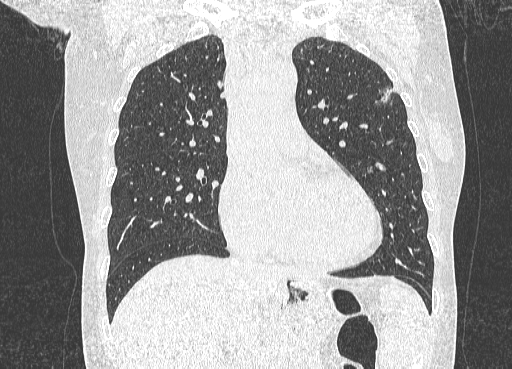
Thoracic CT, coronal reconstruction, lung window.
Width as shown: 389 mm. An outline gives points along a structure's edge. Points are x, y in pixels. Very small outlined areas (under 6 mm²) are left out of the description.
This plane shows a nodule within the upper left lung, about 1.8 x 1.5 cm. Its edge follows (384, 86) (391, 86) (391, 89) (395, 90) (395, 95) (392, 96) (391, 103) (388, 103) (386, 106) (383, 103) (382, 106) (379, 106) (376, 100) (378, 96) (378, 88). Concerning for primary lung cancer.